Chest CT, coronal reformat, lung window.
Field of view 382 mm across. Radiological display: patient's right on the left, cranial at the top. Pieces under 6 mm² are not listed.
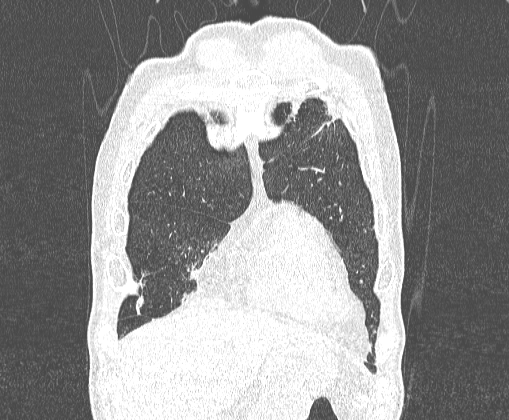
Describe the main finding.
There is a lesion in the left lung, measuring about 18 by 16 mm on this plane. This plane passes near the tumor's edge.